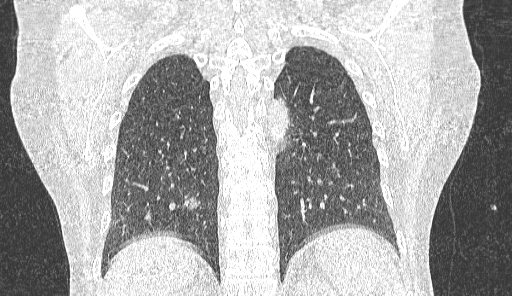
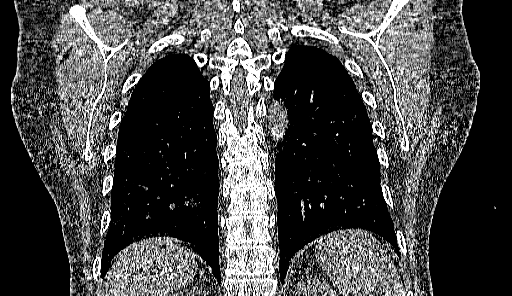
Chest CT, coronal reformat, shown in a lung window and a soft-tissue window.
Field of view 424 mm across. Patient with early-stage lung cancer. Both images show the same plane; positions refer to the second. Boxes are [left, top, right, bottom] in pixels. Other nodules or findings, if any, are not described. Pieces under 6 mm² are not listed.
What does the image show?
There is a nodule in the lower right lung, surrounded by aerated lung, measuring about 15 by 12 mm on this plane. This is the known early-stage lung cancer.
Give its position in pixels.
Location on the image: [183, 197, 199, 209].